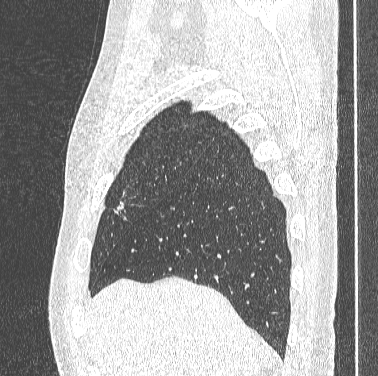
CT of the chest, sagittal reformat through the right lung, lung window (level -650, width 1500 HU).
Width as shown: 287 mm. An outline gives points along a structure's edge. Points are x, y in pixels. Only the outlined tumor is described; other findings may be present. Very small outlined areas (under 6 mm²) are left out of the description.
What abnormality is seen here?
There is a nodule in the right lung, surrounded by aerated lung, toward the front, measuring about 13 x 7 mm on this plane. Primary lung cancer should be considered.
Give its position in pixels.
Outline: 120,201 123,201 124,206 122,210 120,211 119,215 114,215 114,208.